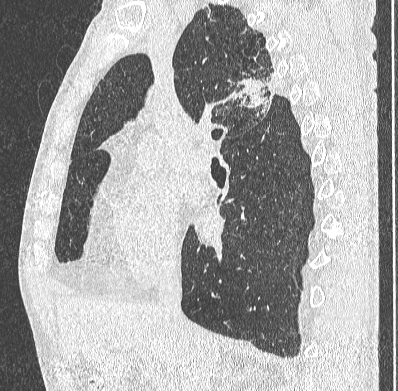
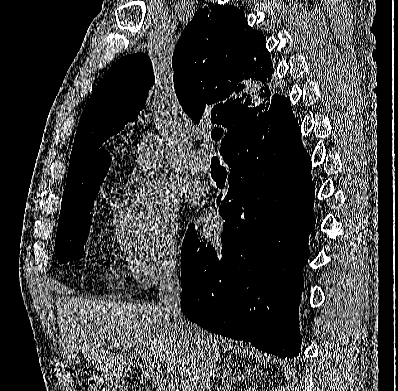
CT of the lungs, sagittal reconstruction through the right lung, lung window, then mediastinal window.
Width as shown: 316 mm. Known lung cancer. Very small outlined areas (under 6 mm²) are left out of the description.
- Findings: A mass is seen in the upper right lung, posteriorly; it measures about 3.3 x 2.4 cm here. This plane passes near the tumor's edge.